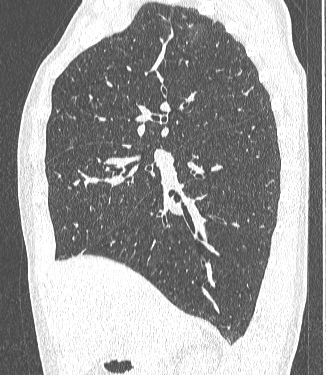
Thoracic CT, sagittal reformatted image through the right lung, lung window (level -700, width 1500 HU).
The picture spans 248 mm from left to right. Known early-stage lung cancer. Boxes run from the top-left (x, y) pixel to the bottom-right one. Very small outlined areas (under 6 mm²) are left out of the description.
Findings: A nodule is seen within the upper right lung, with aerated lung around it, posteriorly; it measures about 11 by 8 mm here. This plane passes near the tumor's edge. It lies within (191, 28) to (203, 35).